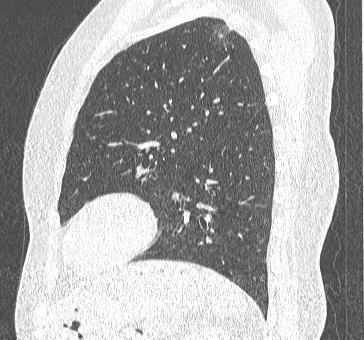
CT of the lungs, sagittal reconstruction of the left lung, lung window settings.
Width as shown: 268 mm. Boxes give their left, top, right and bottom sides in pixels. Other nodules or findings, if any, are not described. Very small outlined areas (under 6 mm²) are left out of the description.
Description: There is a ground-glass nodule within the upper left lung, toward the back, measuring about 1.9 x 1.6 cm on this plane. It lies within left=213, top=23, right=230, bottom=45.
Summary: Primary lung cancer should be considered.